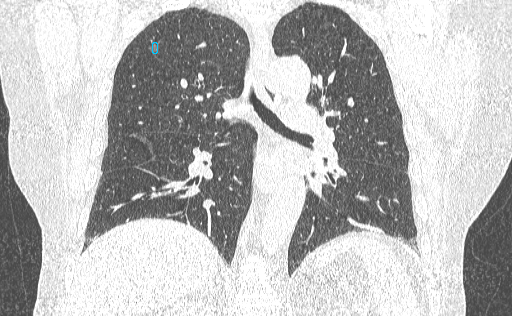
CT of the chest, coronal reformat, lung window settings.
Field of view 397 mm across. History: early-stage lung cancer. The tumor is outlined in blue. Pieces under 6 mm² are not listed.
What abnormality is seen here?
There is a nodule in the upper right lung, surrounded by aerated lung, measuring about 8 by 4 mm on this plane. Only the margin of the tumor lies in this plane.